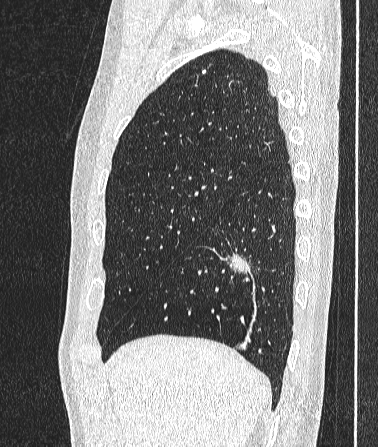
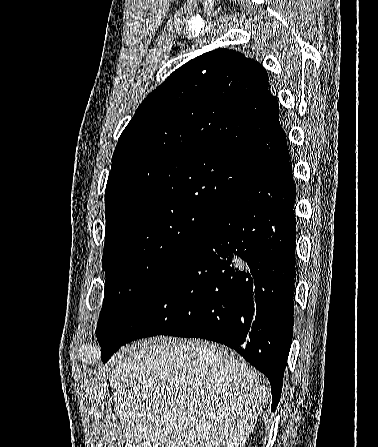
CT of the lungs, sagittal reconstruction of the right lung, lung window, then mediastinal window.
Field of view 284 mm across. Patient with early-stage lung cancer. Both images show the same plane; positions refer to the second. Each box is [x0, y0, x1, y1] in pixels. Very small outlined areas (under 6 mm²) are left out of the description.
FINDINGS: This plane shows a nodule within the lower right lung, with aerated lung around it, toward the back, about 20 by 13 mm. It has a median CT number of about 15 HU. Position: [228, 255, 249, 274].
Summary: This is the known early-stage lung cancer.